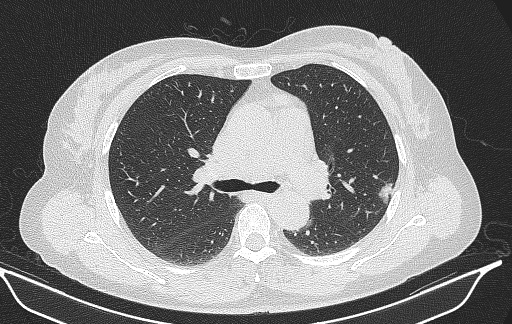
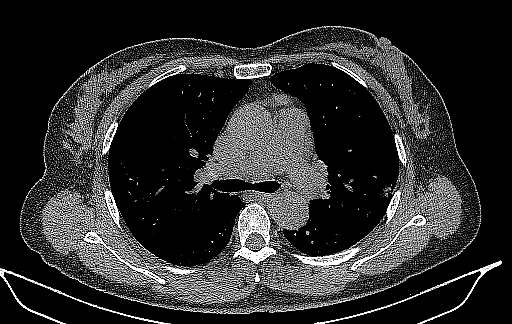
CT of the lungs, axial slice, shown in a lung window and a soft-tissue window.
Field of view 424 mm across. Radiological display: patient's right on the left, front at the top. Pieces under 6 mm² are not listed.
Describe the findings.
This slice shows a solid nodule within the left lung, about 19 x 12 mm. Primary lung cancer should be considered.